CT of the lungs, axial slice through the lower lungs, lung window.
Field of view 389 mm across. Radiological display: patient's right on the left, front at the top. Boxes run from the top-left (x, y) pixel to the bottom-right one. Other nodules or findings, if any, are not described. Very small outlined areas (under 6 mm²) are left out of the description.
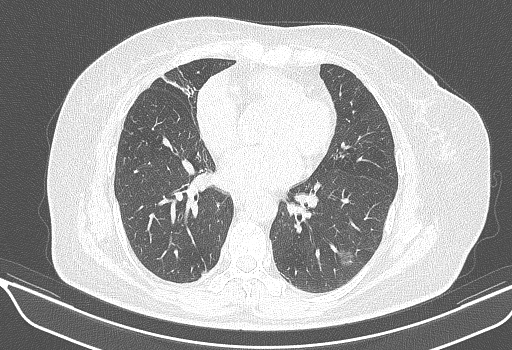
Findings: Nodule within the lower left lung, with aerated lung around it, toward the back, about 14 x 13 mm in this plane. Location on the image: (340, 250) to (353, 265).
Conclusion: Concerning for primary lung cancer.